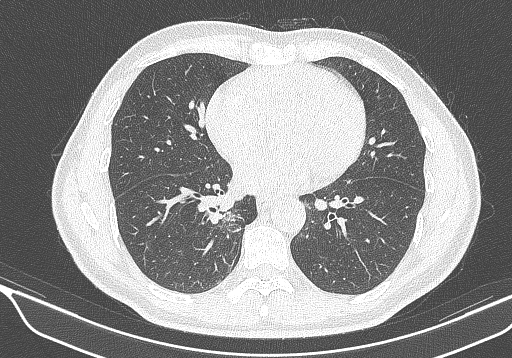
Thoracic CT, transverse slice, lung window settings.
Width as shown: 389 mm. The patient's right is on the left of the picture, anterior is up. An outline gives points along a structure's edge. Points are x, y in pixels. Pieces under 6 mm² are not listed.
A nodule is seen in the lower right lung; it measures about 18 by 15 mm here. Its edge follows 226,211 235,211 238,215 240,221 239,226 240,228 238,230 236,231 230,230 224,227 221,221 221,218 224,216. Suspicious for primary lung cancer.